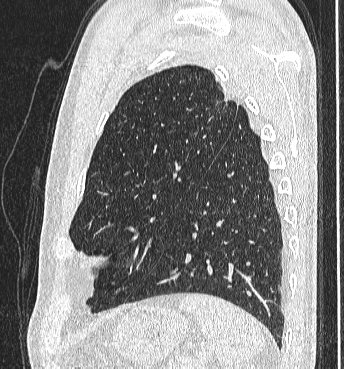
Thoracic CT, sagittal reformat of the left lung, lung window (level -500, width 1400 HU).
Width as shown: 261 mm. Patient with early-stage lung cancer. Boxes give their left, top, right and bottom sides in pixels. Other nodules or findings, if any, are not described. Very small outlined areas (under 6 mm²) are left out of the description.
Description: There is a nodule in the left lung, surrounded by aerated lung, toward the back, measuring about 9 x 7 mm on this plane. Only the margin of the tumor lies in this plane. Position: left=219, top=101, right=229, bottom=108.